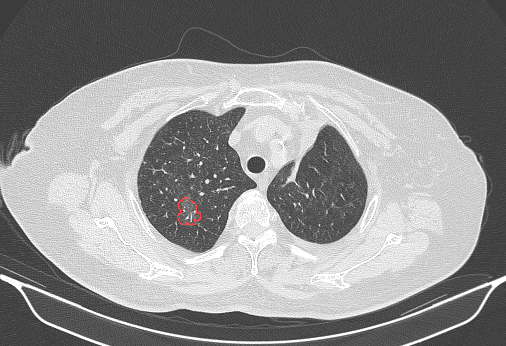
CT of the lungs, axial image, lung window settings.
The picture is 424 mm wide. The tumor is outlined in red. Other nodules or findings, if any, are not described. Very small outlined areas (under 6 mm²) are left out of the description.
There is a nodule within the upper right lung, with aerated lung around it, toward the back, measuring about 23 by 18 mm on this slice. Primary lung cancer should be considered.